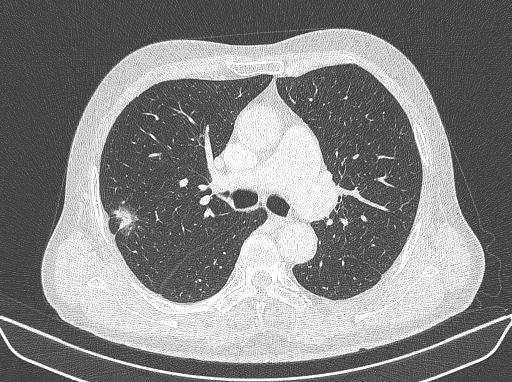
CT of the chest, transverse slice at the level of the middle lung zones, lung window.
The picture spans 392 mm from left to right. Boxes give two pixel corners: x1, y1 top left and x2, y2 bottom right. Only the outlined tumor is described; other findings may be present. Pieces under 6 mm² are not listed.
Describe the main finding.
A nodule is seen within the mid right lung, with aerated lung around it; it measures about 23 by 21 mm here. Suspicious for primary lung cancer.
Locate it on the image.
It lies within x1=113 y1=206 x2=141 y2=233.